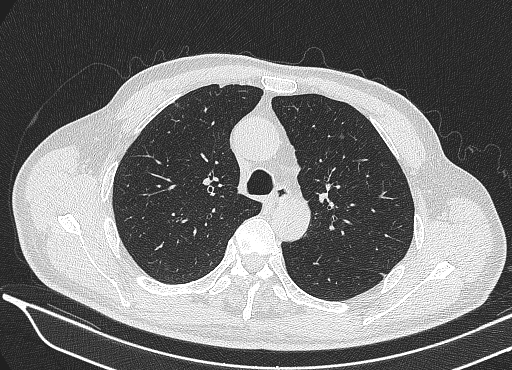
CT of the chest, 6 axial slices from top to bottom, lung window (level -500, width 1400 HU).
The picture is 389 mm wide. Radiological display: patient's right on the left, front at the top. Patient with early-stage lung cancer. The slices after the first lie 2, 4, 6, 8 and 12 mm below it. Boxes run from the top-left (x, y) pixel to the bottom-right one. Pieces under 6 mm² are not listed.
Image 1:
This slice shows a nodule in the right lung, toward the front, about 11 by 8 mm. Location on the image: (173, 100) to (183, 112).
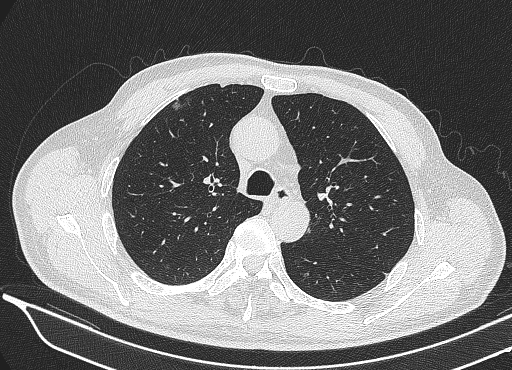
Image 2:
The pure ground-glass nodule measures about 17 x 11 mm here. Its bounding box is (172, 97) to (190, 113).
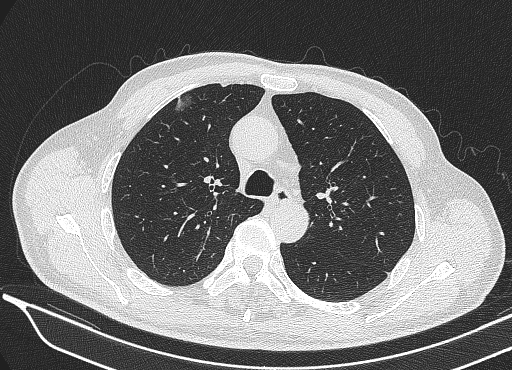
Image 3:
The pure ground-glass nodule measures about 19 x 12 mm here. Position: (173, 94) to (191, 112).
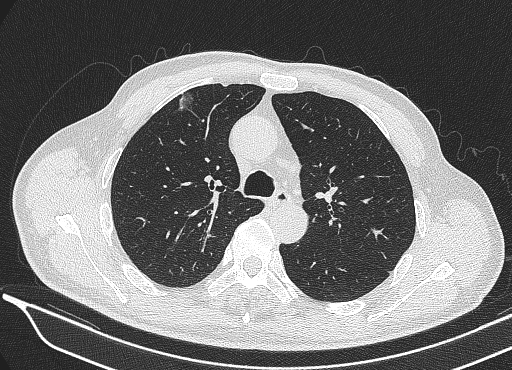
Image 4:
At this level it is about 16 by 12 mm. Its bounding box is (176, 94) to (192, 110).
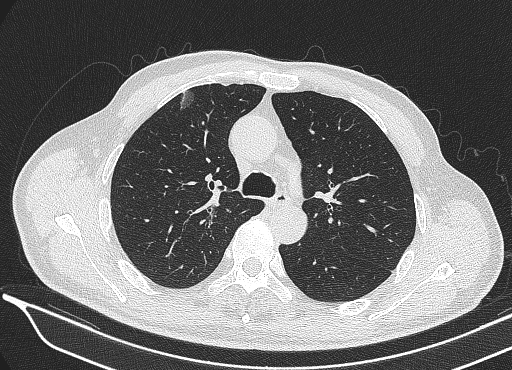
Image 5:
The ground-glass nodule measures about 16 by 12 mm here. Position: (180, 91) to (195, 108).
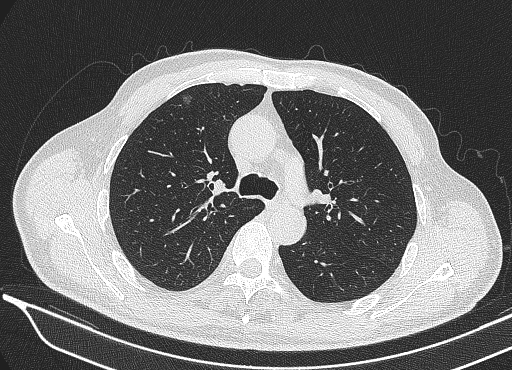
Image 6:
This slice shows a nodule in the right lung, surrounded by aerated lung, toward the front, about 12 by 9 mm. Position: (181, 95) to (192, 108).
Conclusion: The pure ground-glass nodule measures 19 by 12 mm at its widest and spans 16 mm craniocaudally. In keeping with the known early-stage lung cancer.